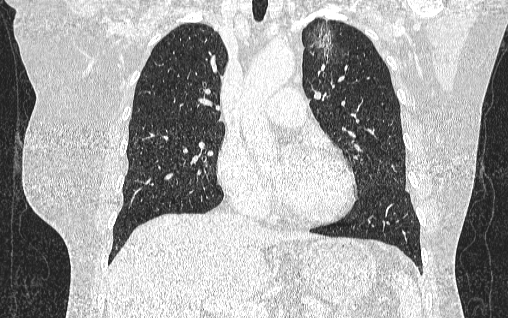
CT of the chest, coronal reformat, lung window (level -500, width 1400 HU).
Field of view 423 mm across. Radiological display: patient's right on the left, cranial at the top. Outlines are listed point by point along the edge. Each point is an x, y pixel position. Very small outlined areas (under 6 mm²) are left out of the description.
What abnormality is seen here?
A mass is seen in the upper left lung, surrounded by aerated lung; it measures about 3.7 x 2.9 cm here. Concerning for primary lung cancer.
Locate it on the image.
Outline: 322,22 327,22 330,24 331,28 333,26 336,29 334,35 337,42 342,47 341,51 333,59 331,64 322,63 321,58 315,54 315,50 307,47 306,38 309,36 309,32 312,29 315,29 317,27 317,24.